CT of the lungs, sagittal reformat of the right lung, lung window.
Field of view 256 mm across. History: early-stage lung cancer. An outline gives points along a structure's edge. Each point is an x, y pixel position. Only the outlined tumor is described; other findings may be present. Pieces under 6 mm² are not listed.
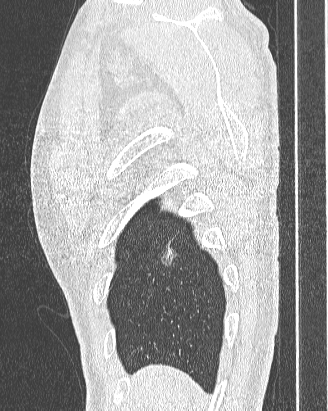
Description: A nodule is seen in the lower right lung, surrounded by aerated lung; it measures about 22 x 14 mm here. Its edge follows 170,240 172,241 174,251 178,252 178,257 175,259 172,259 169,266 164,266 164,264 161,262 161,257 166,247 166,243 168,243.
Impression: This is the known early-stage lung cancer.